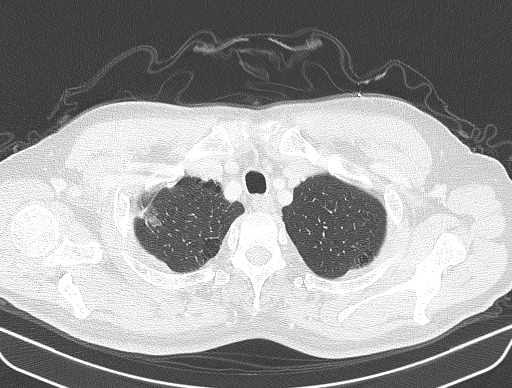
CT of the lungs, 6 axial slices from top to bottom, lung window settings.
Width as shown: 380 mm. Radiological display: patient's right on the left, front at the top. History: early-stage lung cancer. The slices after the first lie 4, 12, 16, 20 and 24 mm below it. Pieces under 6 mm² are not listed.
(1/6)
A lesion is seen within the upper right lung, with aerated lung around it; it measures about 2.1 x 1.1 cm here. This slice lies near the upper end of the tumor.
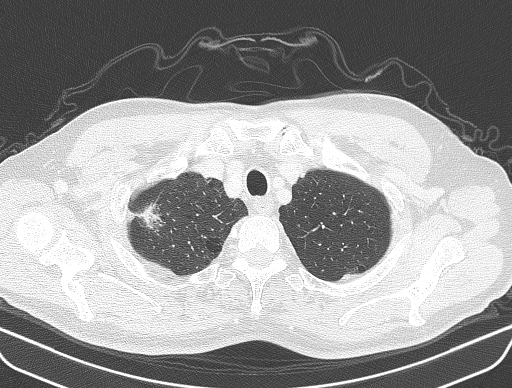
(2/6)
It measures about 27 by 21 mm on this slice.
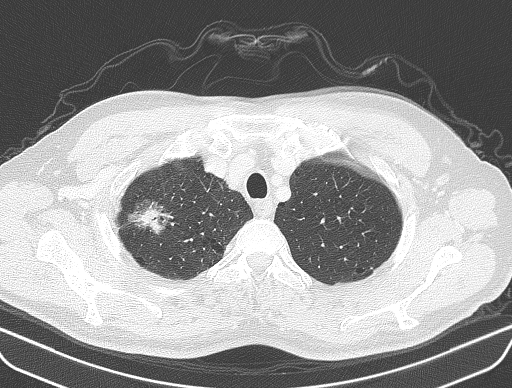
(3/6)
At this level it is about 34 x 26 mm.
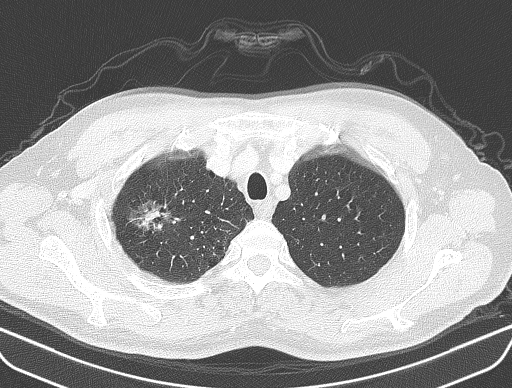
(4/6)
It measures about 34 by 26 mm on this slice.
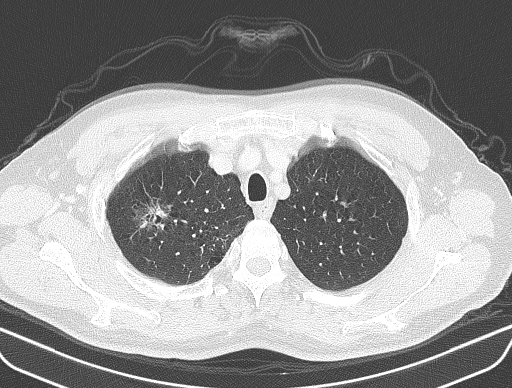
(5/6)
The mass measures about 3.3 x 2.9 cm here.
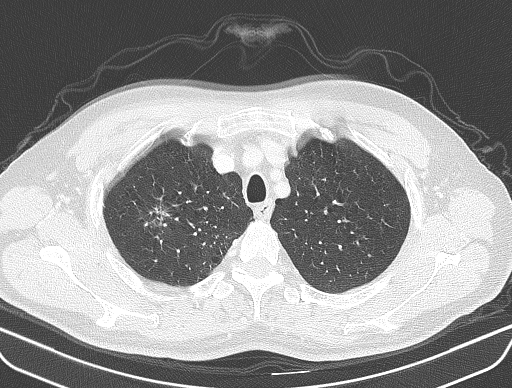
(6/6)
At this level it is about 29 x 18 mm.
Conclusion: Mass measuring 33 x 29 mm on its widest slice and 39 mm from top to bottom, volume about 12 mL. This is the known early-stage lung cancer.